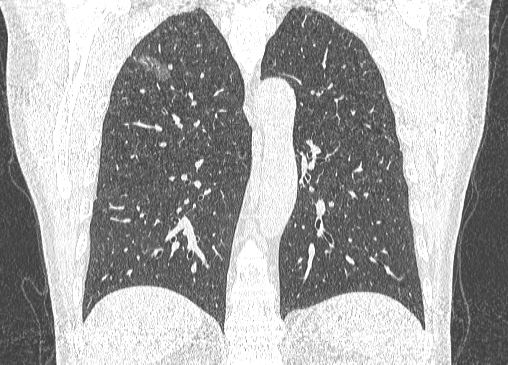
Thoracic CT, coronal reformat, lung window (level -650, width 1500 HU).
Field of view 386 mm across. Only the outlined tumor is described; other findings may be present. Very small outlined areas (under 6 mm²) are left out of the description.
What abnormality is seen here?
A mass is seen in the upper right lung, surrounded by aerated lung; it measures about 3.4 x 1.8 cm here. Concerning for primary lung cancer.